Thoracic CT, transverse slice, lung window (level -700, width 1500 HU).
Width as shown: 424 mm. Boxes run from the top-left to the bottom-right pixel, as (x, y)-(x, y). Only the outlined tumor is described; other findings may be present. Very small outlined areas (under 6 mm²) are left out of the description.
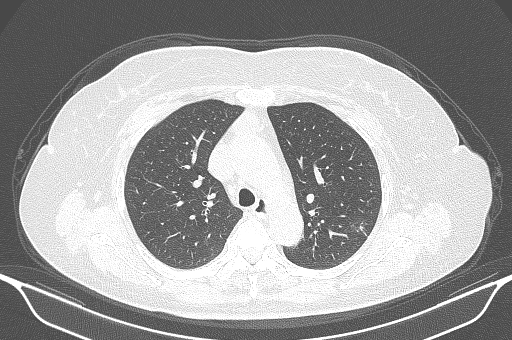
FINDINGS: There is a nodule within the upper left lung, with aerated lung around it, toward the back, measuring about 7 x 7 mm on this slice. The tumor is larger on the slices above. Location on the image: (358, 225)-(365, 232).